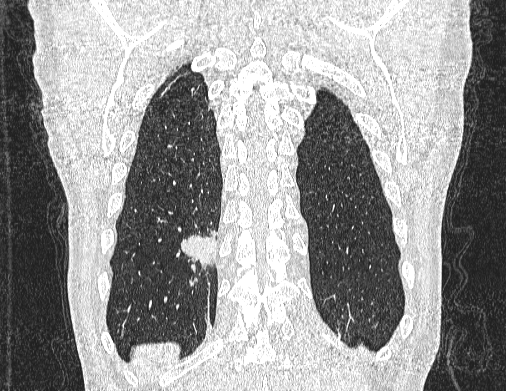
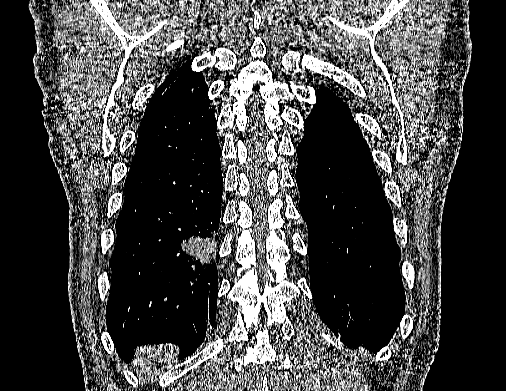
Chest CT, coronal reformatted image, shown in a lung window and a soft-tissue window.
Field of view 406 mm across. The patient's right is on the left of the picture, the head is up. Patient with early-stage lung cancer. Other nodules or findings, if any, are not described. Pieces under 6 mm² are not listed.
Description: A solid mass is seen within the lower right lung; it measures about 3.3 x 3.1 cm here. It has a median density of about 45 HU.
Summary: This is the known early-stage lung cancer.